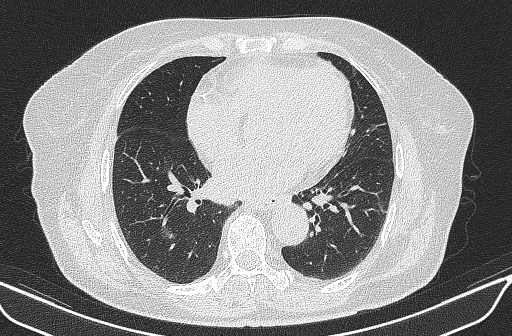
Chest CT, transverse slice at the level of the lower lung zones, lung window settings.
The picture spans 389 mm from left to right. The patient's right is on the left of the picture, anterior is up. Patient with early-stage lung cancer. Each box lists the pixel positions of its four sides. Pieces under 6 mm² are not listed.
Nodule within the lower right lung, with aerated lung around it, posteriorly, about 13 by 11 mm in this plane. Location on the image: left=160, top=227, right=175, bottom=241. In keeping with the known early-stage lung cancer.